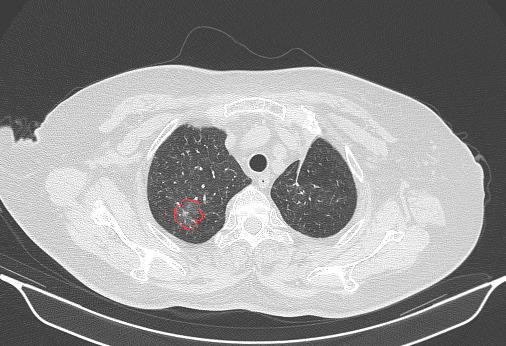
Chest CT, axial image through the upper lungs, lung window settings.
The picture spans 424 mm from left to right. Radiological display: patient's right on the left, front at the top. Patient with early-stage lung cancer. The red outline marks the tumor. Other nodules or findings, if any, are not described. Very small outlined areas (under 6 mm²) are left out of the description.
FINDINGS: This slice shows a nodule in the upper right lung, surrounded by aerated lung, posteriorly, about 24 by 23 mm.
Summary: In keeping with the known early-stage lung cancer.